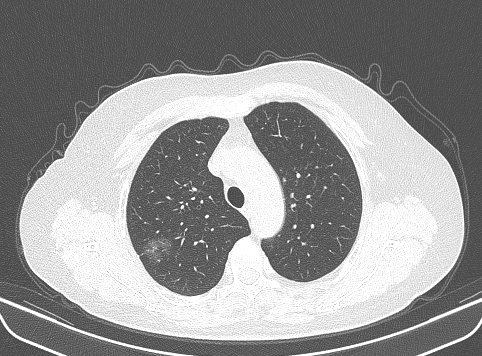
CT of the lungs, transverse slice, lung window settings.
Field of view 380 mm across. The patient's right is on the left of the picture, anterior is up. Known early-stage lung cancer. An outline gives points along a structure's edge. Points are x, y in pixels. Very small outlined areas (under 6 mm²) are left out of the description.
This slice shows a nodule in the upper right lung, surrounded by aerated lung, toward the back, about 2.2 x 2.0 cm. Its outline runs through 162,239 169,239 170,243 172,245 172,248 170,252 168,252 166,255 163,256 162,261 158,262 157,257 153,256 151,252 147,251 146,242 147,241 151,242 156,241 157,242. In keeping with the known early-stage lung cancer.